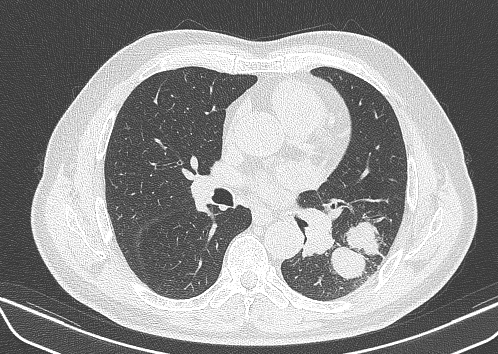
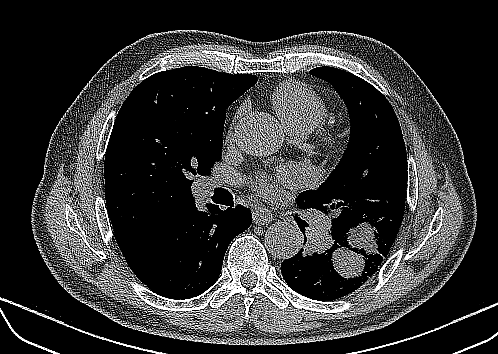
Thoracic CT, axial image at the level of the middle lung zones, shown in a lung window and a soft-tissue window.
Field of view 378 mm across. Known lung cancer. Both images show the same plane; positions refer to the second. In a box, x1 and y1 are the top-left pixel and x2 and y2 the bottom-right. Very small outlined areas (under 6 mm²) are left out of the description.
{"findings": "Two separate areas of tumor are outlined on this slice. The tumor lies within the mid left lung, with aerated lung around it, posteriorly. Part 1 measures about 48 x 31 mm. Part 2 measures about 29 x 20 mm.", "position": "Part 1. Position: x1=329 y1=222 x2=380 y2=277. Part 2. Location on the image: x1=308 y1=216 x2=333 y2=253.", "impression": "This is the known lung cancer."}